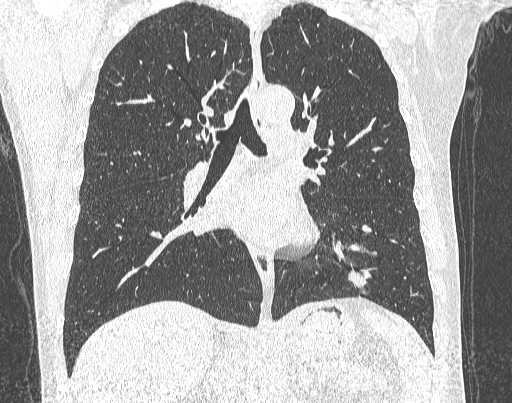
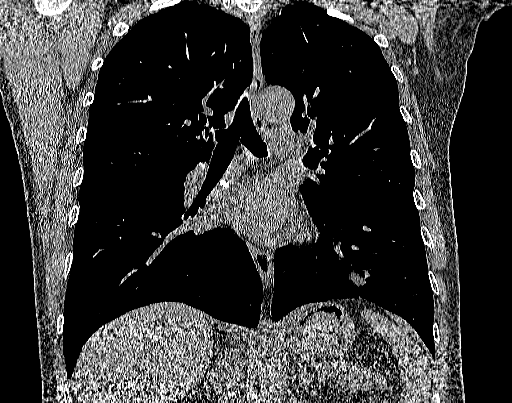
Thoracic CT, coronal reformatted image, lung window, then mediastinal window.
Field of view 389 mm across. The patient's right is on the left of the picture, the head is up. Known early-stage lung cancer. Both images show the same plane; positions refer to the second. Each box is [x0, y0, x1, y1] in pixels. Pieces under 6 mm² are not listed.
Description: A solid nodule is seen within the lower left lung, with aerated lung around it; it measures about 19 x 16 mm here. Location on the image: [347, 266, 371, 287].
Summary: This is the known early-stage lung cancer.